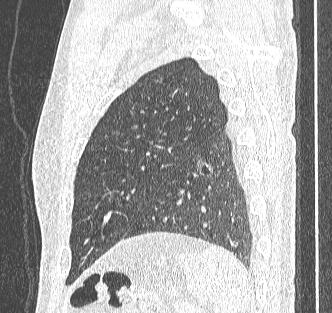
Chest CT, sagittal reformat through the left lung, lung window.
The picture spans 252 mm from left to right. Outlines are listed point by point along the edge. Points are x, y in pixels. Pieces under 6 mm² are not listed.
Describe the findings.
This plane shows a nodule in the left lung, surrounded by aerated lung, about 22 by 16 mm. Suspicious for primary lung cancer.
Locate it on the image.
Its edge follows 197,155 200,155 203,159 206,159 209,163 212,163 213,165 217,166 217,174 215,175 212,174 210,178 200,177 197,171 197,162 195,159.